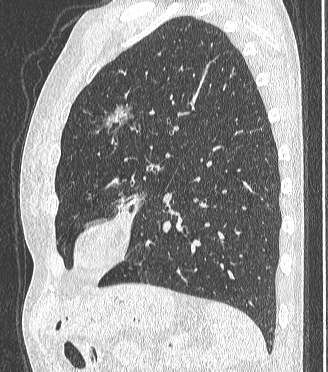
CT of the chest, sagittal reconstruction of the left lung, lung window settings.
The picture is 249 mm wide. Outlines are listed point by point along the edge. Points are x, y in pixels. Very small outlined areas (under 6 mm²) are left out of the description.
Findings: Nodule in the left lung, surrounded by aerated lung, anteriorly, about 28 x 20 mm in this plane. Its outline runs through 123,103 128,103 132,105 131,125 128,125 124,131 122,129 121,131 110,131 109,129 104,128 101,123 102,116 108,112 112,112 116,105 122,105.
Impression: Suspicious for primary lung cancer.